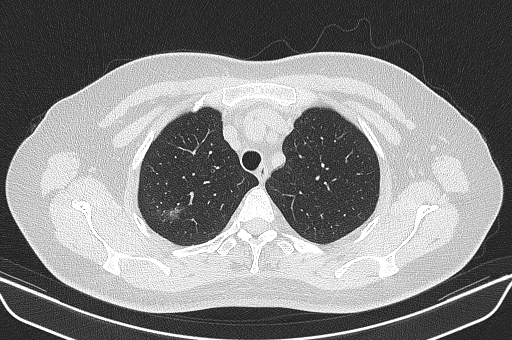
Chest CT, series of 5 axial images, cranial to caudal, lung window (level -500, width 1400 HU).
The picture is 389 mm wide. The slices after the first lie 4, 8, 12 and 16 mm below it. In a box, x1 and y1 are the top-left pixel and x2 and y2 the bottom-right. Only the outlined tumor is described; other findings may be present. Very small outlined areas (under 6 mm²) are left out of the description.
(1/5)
The outlined tumor is cut in two separate parts on this slice. The tumor lies in the upper right lung, surrounded by aerated lung, posteriorly. Part 1 measures about 15 x 9 mm. Part 2 measures about 4 x 4 mm. Part 1. Location on the image: x1=165 y1=207 x2=183 y2=219. Part 2. Its bounding box is x1=158 y1=213 x2=161 y2=216.
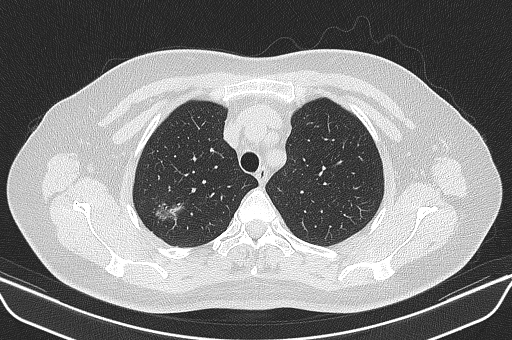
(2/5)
This slice shows a nodule within the upper right lung, with aerated lung around it, toward the back, about 24 x 21 mm.
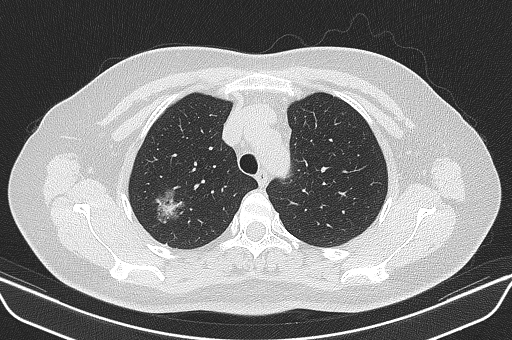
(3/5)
At this level it is about 2.8 x 2.3 cm.
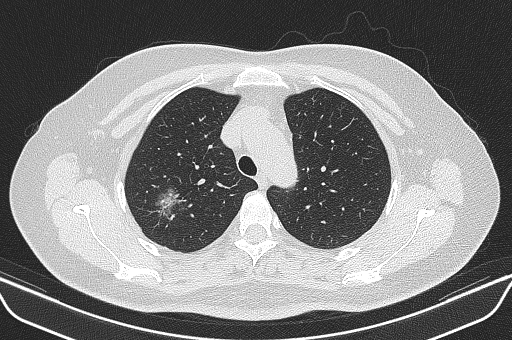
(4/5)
The nodule measures about 2.6 x 2.1 cm here.
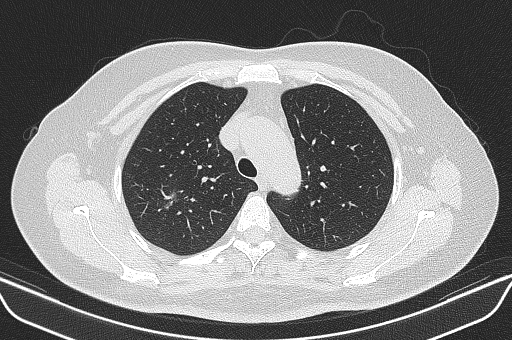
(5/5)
The nodule measures about 16 by 8 mm here. This slice lies near the lower end of the tumor.
IMPRESSION: The nodule measures 28 x 23 mm at its widest and spans 26 mm craniocaudally. Primary lung cancer should be considered.